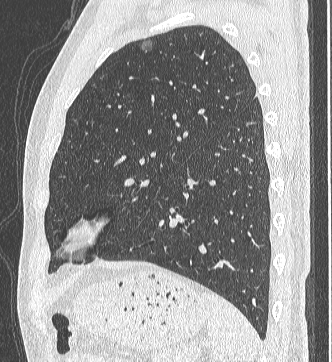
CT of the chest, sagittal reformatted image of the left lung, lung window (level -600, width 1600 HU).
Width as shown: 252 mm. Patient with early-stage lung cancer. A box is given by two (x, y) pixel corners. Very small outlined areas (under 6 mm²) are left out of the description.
A ground-glass nodule is seen in the upper left lung, toward the front; it measures about 13 by 10 mm here. Location on the image: (139, 38)-(153, 49). This is the known early-stage lung cancer.